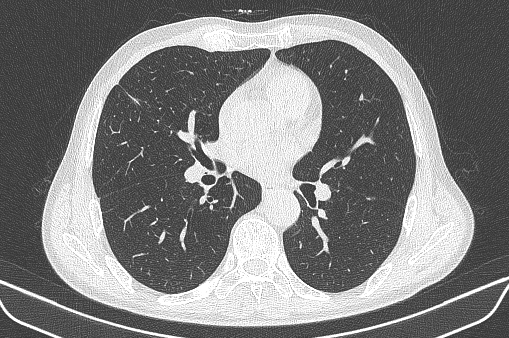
CT of the chest, 5 axial slices from top to bottom, lung window.
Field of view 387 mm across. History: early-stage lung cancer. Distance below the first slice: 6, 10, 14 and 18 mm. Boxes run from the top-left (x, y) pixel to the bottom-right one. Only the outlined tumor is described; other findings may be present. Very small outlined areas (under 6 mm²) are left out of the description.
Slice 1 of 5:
This slice shows a nodule within the mid right lung, with aerated lung around it, toward the front, about 15 x 9 mm. The tumor is larger on the slices below. Location on the image: (126, 91) to (142, 106).
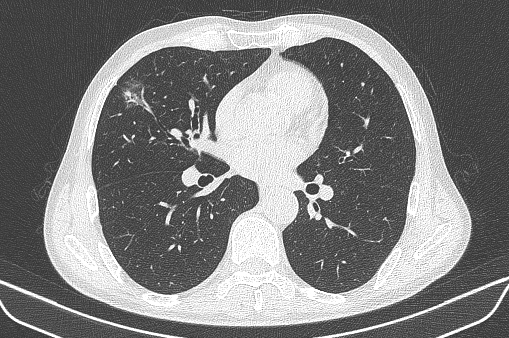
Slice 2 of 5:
It measures about 23 x 18 mm on this slice.
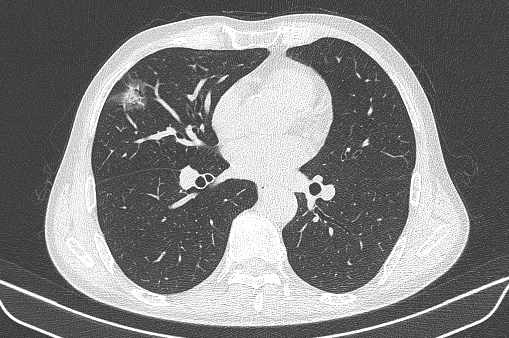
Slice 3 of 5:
It measures about 28 x 24 mm on this slice.
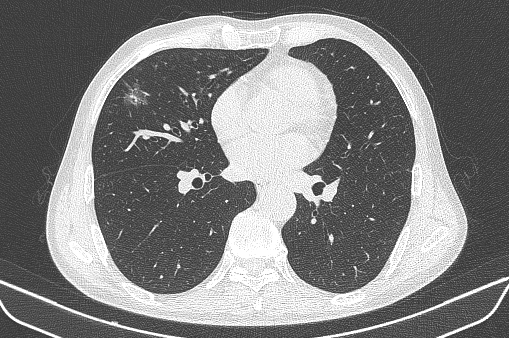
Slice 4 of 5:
At this level it is about 22 by 20 mm.
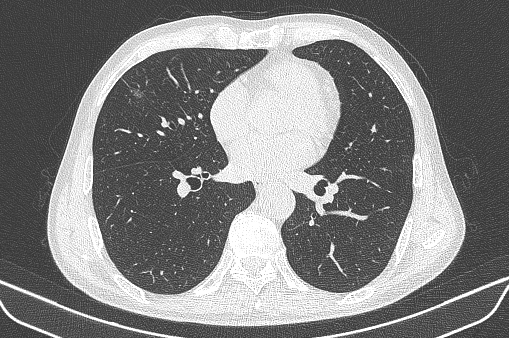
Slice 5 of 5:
The nodule measures about 1.8 x 1.4 cm here.
Impression: Nodule measuring 28 by 24 mm on its widest slice and 20 mm from top to bottom, volume about 5.1 mL. This is the known early-stage lung cancer.